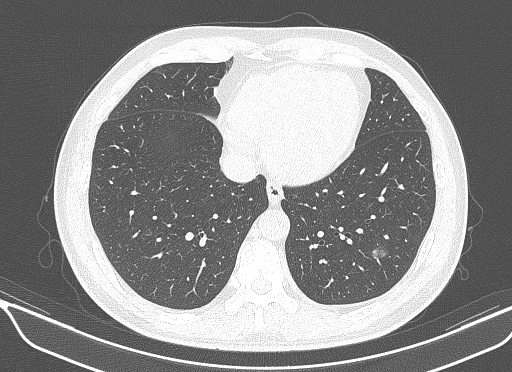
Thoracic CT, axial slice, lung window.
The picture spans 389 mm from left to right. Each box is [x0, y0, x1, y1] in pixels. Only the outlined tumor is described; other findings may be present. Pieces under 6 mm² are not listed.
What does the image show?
There is a nodule within the lower left lung, with aerated lung around it, toward the back, measuring about 14 by 12 mm on this slice. Concerning for primary lung cancer.
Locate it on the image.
Position: [372, 244, 389, 259].